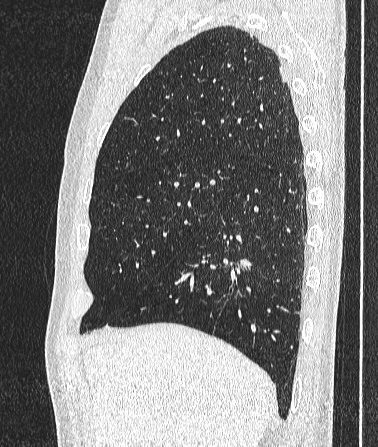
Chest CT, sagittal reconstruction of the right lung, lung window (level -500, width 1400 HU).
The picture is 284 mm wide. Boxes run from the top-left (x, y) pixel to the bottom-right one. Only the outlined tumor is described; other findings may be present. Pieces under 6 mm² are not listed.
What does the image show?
There is a nodule within the lower right lung, with aerated lung around it, toward the back, measuring about 10 x 8 mm on this plane. This plane passes near the tumor's edge.
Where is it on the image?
Its bounding box is (239, 261) to (250, 269).